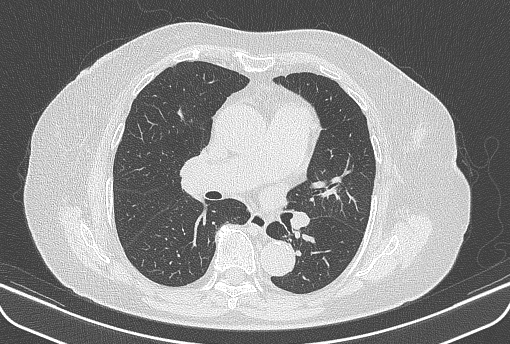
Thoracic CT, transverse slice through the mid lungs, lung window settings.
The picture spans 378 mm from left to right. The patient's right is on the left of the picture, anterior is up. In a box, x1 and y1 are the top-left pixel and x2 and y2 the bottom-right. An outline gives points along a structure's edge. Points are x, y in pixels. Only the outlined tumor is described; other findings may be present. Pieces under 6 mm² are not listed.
FINDINGS: The outlined tumor is cut in two separate parts on this slice. The tumor lies within the mid left lung. Part 1 measures about 11 by 7 mm. Part 2 measures about 5 x 5 mm. The tumor is larger on the slices below. Part 1. Outline: 335,186 338,186 339,190 336,191 334,194 328,194 326,192 326,189 328,187 331,188. Part 2. Its bounding box is x1=337 y1=193 x2=342 y2=198.